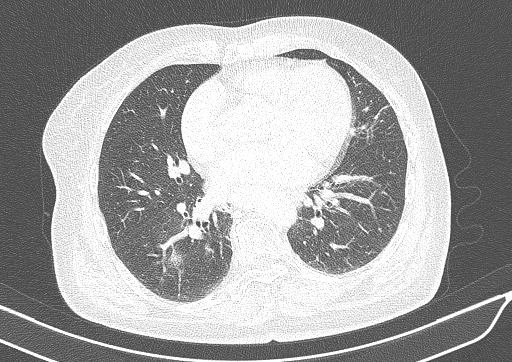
CT of the chest, axial image through the lower lungs, lung window (level -700, width 1500 HU).
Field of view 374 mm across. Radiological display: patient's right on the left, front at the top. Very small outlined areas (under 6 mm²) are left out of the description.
Nodule within the lower right lung, with aerated lung around it, toward the back, about 1.6 x 1.4 cm in this plane. Concerning for primary lung cancer.